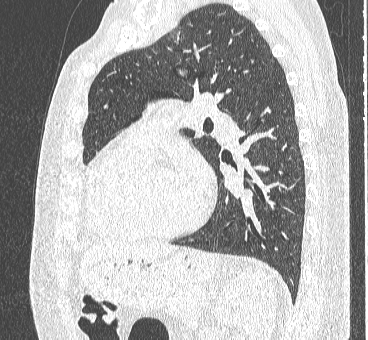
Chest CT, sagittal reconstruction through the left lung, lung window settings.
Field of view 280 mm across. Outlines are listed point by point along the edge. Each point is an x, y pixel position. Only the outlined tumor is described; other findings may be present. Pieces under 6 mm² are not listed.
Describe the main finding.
This plane shows a ground-glass nodule in the upper left lung, about 1.8 x 1.5 cm. Suspicious for primary lung cancer.
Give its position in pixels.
Outline: 179,26 181,26 182,28 186,30 184,37 184,44 180,45 177,44 176,42 172,44 171,42 167,41 166,38 169,34 174,31 174,29 178,28.